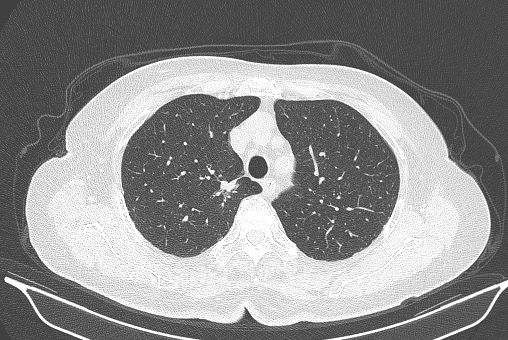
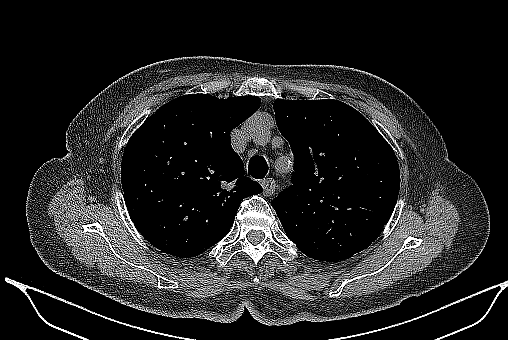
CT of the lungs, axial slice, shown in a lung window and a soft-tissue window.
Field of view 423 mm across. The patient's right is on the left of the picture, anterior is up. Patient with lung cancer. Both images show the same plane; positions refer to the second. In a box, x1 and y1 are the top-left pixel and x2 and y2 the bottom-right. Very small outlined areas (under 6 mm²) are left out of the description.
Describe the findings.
There is a lesion within the upper right lung, measuring about 25 x 16 mm on this slice. In keeping with the known lung cancer.
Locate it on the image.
Location on the image: x1=213 y1=180 x2=238 y2=197.